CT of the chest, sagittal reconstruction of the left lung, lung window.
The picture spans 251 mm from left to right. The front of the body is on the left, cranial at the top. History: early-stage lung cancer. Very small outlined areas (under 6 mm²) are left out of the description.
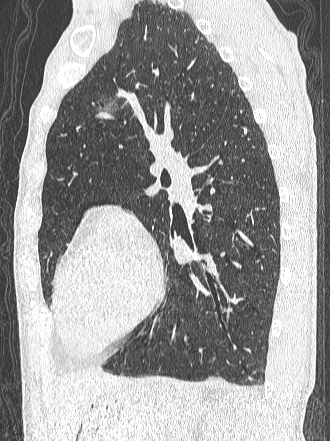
A nodule is seen within the upper left lung, with aerated lung around it, anteriorly; it measures about 22 x 20 mm here. This is the known early-stage lung cancer.